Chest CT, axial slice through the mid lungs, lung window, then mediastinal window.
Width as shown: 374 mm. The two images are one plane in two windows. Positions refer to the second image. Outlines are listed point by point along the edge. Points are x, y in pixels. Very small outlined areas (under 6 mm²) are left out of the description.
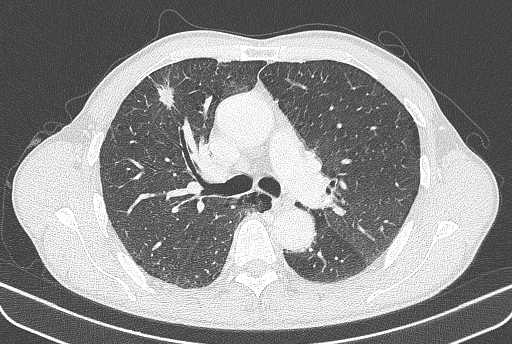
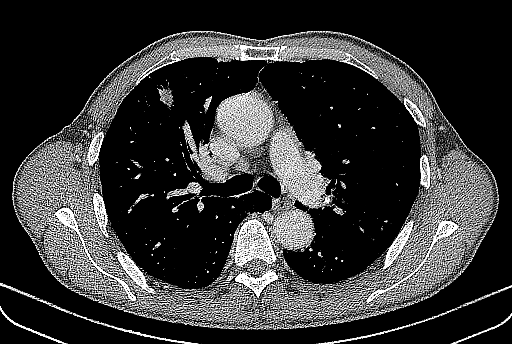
Description: Solid nodule within the mid right lung, with aerated lung around it, toward the front, about 23 x 14 mm in this plane. It has a median attenuation of about 20 HU. Its edge follows (164, 78) (164, 86) (165, 87) (171, 86) (174, 89) (174, 101) (172, 107) (170, 108) (162, 104) (159, 97) (160, 95) (156, 91) (157, 88) (162, 87) (164, 85).
Conclusion: Primary lung cancer should be considered.